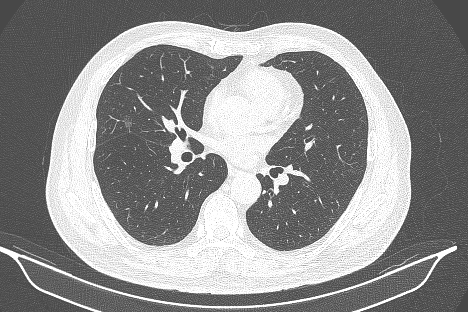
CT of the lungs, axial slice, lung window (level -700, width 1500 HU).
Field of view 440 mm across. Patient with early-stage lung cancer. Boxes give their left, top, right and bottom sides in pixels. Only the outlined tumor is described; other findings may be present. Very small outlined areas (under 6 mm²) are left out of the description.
Description: There is a pure ground-glass nodule within the mid right lung, with aerated lung around it, measuring about 1.0 x 1.0 cm on this slice. It lies within left=124, top=121, right=133, bottom=129.
IMPRESSION: In keeping with the known early-stage lung cancer.